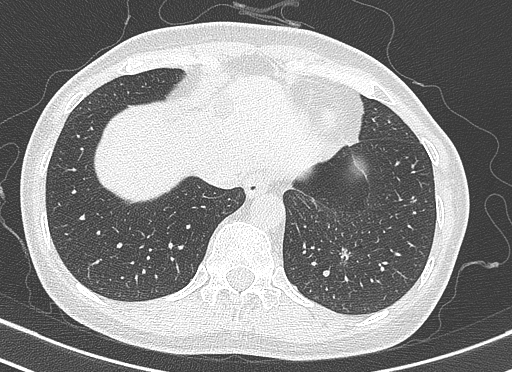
Thoracic CT, 6 axial slices from top to bottom, lung window.
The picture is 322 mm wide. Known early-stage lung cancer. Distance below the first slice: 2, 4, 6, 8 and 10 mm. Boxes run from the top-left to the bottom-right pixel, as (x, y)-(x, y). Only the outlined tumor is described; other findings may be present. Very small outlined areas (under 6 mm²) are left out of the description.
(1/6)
A nodule is seen within the lower left lung, with aerated lung around it, toward the back; it measures about 11 by 8 mm here. Its bounding box is (340, 249)-(350, 264).
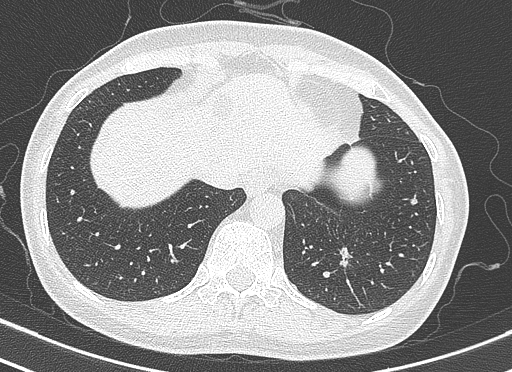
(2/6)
It measures about 13 by 10 mm on this slice. Location on the image: (339, 248)-(353, 268).
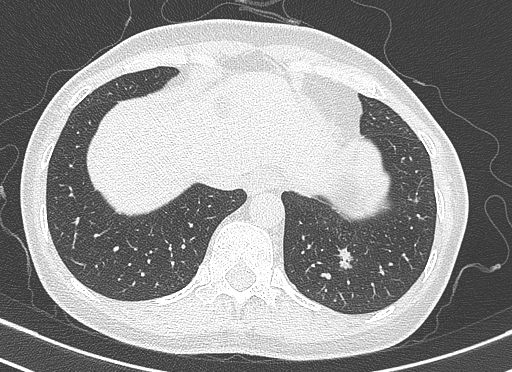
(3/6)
The solid nodule measures about 15 x 12 mm here. Its bounding box is (337, 248)-(355, 270).
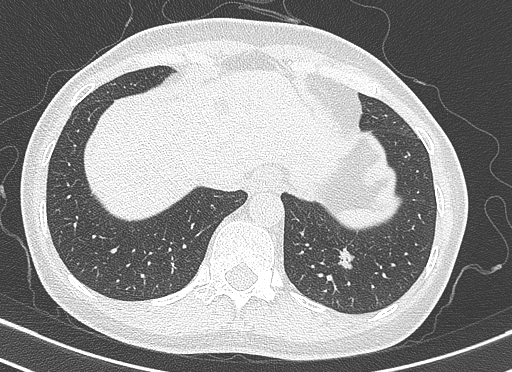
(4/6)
It measures about 1.4 x 1.1 cm on this slice. Its bounding box is (337, 248)-(353, 269).
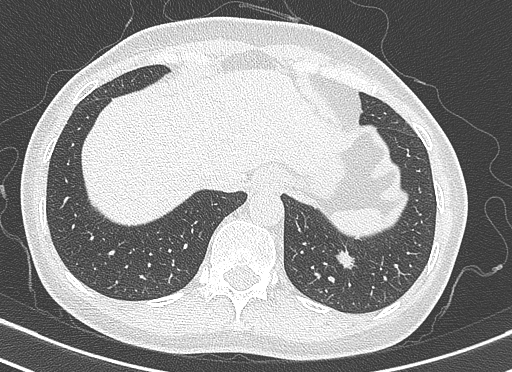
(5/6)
At this level it is about 14 x 11 mm. Location on the image: (335, 250)-(355, 269).
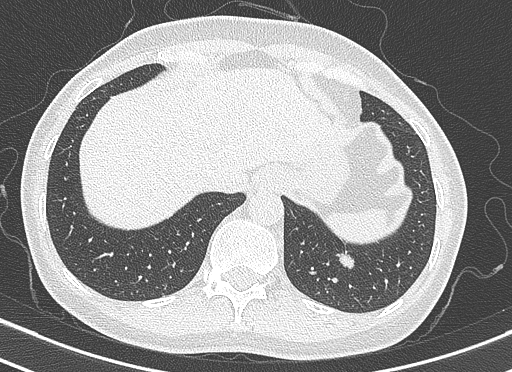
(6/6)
At this level it is about 14 by 10 mm. It lies within (337, 253)-(356, 270).
Conclusion: The solid nodule measures 1.5 x 1.2 cm at its widest and spans 15 mm craniocaudally. This is the known early-stage lung cancer.